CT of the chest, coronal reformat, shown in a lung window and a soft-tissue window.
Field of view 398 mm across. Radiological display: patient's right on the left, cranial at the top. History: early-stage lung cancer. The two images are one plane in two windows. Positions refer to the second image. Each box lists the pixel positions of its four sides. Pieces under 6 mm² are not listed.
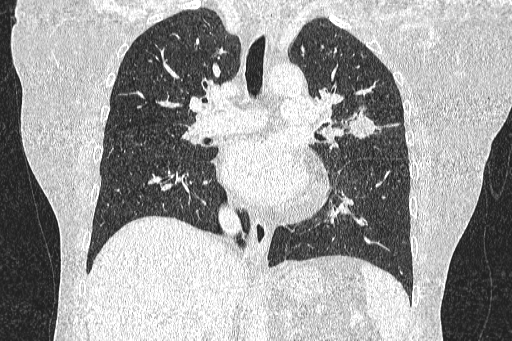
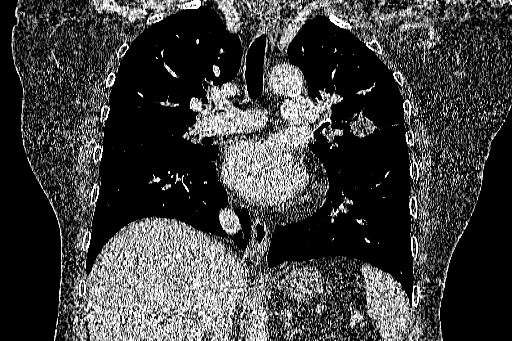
Description: This plane shows a solid nodule within the mid left lung, with aerated lung around it, about 28 x 26 mm. It lies within left=344, top=107, right=379, bottom=139.
Conclusion: In keeping with the known early-stage lung cancer.